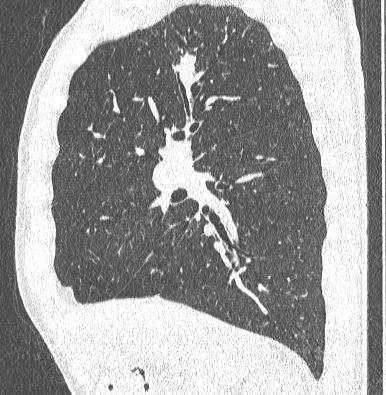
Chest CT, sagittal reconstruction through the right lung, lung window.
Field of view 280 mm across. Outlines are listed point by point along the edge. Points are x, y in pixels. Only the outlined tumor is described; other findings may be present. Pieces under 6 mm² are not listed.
Description: There is a solid nodule within the upper right lung, with aerated lung around it, measuring about 26 by 18 mm on this plane. Outline: 184,52 190,52 192,55 195,55 196,57 196,61 194,65 197,69 197,72 195,79 192,80 192,85 189,87 186,87 183,83 179,82 174,68 175,63 180,62 181,55.
Impression: Concerning for primary lung cancer.